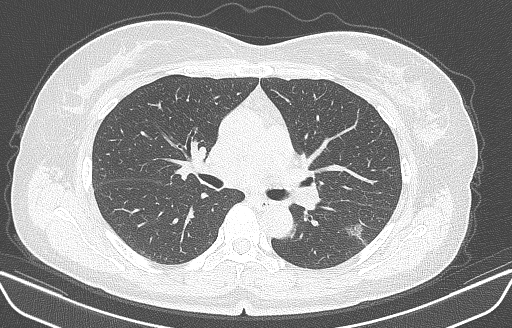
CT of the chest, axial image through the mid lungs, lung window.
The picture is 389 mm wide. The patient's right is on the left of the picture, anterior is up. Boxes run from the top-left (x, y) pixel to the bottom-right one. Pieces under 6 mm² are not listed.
{"findings": "There is a nodule within the mid left lung, with aerated lung around it, toward the back, measuring about 15 x 13 mm on this slice.", "position": "It lies within (345, 224) to (363, 237).", "impression": "Primary lung cancer should be considered."}